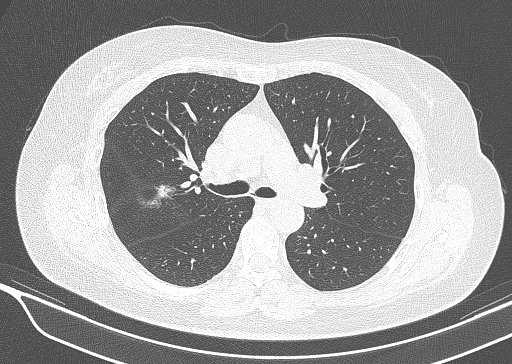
CT of the lungs, axial image, lung window (level -700, width 1500 HU).
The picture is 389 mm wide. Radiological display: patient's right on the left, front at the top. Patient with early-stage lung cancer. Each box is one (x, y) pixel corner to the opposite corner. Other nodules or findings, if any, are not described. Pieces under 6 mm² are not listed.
This slice shows a nodule within the right lung, with aerated lung around it, about 2.7 x 1.9 cm. Position: (141, 183) to (174, 208). In keeping with the known early-stage lung cancer.